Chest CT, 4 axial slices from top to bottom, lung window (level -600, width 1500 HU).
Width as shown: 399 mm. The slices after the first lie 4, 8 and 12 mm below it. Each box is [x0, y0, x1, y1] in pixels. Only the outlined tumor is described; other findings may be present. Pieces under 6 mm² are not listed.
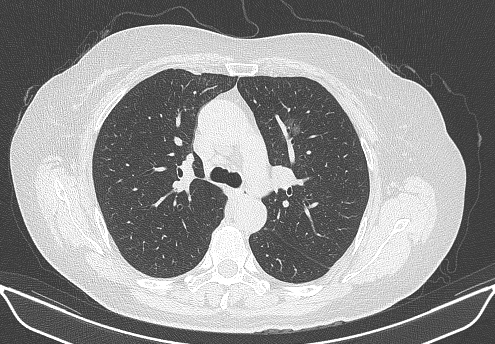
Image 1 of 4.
The outlined tumor is cut in two separate parts on this slice. The tumor lies in the left lung, anteriorly. Part 1 measures about 17 by 13 mm. Part 2 measures about 7 x 4 mm. Part 1. Position: [284, 117, 302, 137]. Part 2. Location on the image: [281, 134, 285, 142].
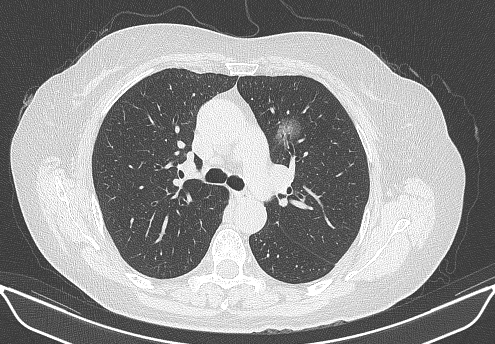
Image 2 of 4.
Pure ground-glass nodule in the mid left lung, surrounded by aerated lung, anteriorly, about 25 by 20 mm in this plane.
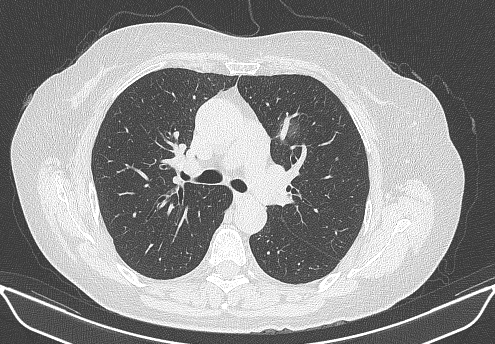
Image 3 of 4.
At this level it is about 2.4 x 1.7 cm.
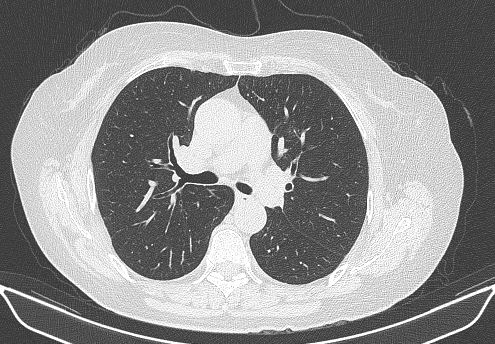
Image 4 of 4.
At this level it is about 11 x 9 mm. This slice lies near the lower end of the tumor. Position: [287, 122, 296, 134].
Conclusion: The ground-glass nodule measures 25 by 20 mm at its widest and spans 20 mm craniocaudally. Concerning for primary lung cancer.